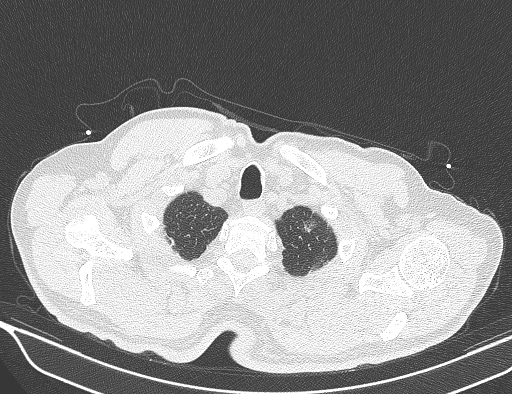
Thoracic CT, transverse slice, lung window settings.
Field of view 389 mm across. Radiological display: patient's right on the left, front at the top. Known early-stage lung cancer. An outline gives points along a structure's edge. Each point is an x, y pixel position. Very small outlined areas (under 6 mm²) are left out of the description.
Nodule within the upper left lung, with aerated lung around it, about 14 x 12 mm in this plane. The tumor is larger on the slices below. Its outline runs through 311,218 312,218 311,221 316,225 310,232 308,231 306,232 304,230 304,224 303,223 302,226 299,226 299,224 302,224 303,220 306,219 308,221.